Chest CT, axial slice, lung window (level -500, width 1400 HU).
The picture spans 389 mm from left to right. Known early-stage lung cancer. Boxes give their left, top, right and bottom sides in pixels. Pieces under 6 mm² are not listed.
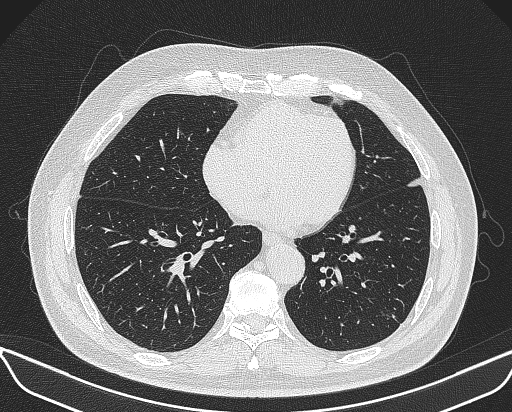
There is a nodule in the left lung, surrounded by aerated lung, toward the back, measuring about 10 x 9 mm on this slice. This slice lies near the lower end of the tumor. Position: left=385, top=308, right=397, bottom=319.